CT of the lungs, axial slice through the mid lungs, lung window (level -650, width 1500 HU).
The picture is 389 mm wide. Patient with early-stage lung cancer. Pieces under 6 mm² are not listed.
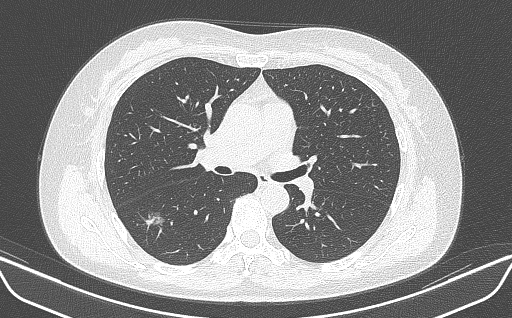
Findings: Nodule in the mid right lung, surrounded by aerated lung, posteriorly, about 16 by 12 mm in this plane.
IMPRESSION: This is the known early-stage lung cancer.